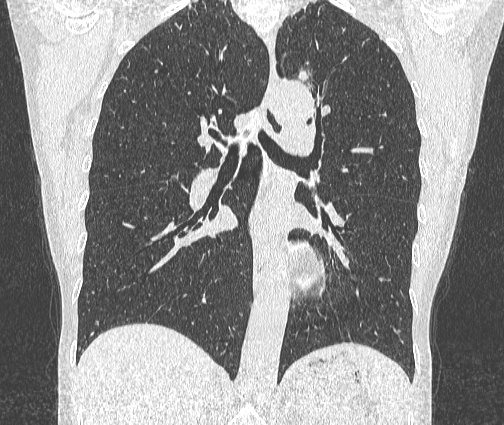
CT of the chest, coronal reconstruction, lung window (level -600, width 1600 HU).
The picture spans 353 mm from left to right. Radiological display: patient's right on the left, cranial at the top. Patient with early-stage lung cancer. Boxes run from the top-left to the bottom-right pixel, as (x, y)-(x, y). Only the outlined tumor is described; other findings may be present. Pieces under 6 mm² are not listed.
- Findings: This plane shows a lesion in the upper left lung, about 17 x 13 mm.
- Position: (305, 77)-(325, 97).
- Impression: In keeping with the known early-stage lung cancer.